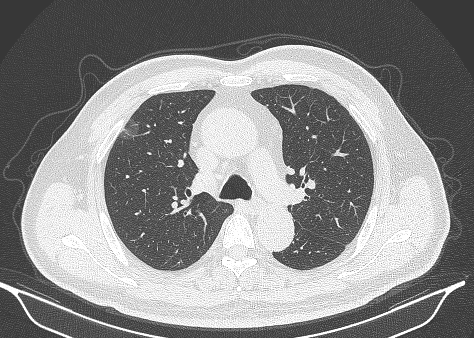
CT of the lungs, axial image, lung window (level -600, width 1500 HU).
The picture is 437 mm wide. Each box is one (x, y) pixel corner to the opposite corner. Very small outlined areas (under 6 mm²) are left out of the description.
Description: There is a nodule within the right lung, toward the front, measuring about 22 x 15 mm on this slice. It lies within (120, 121) to (139, 142).
IMPRESSION: Concerning for primary lung cancer.